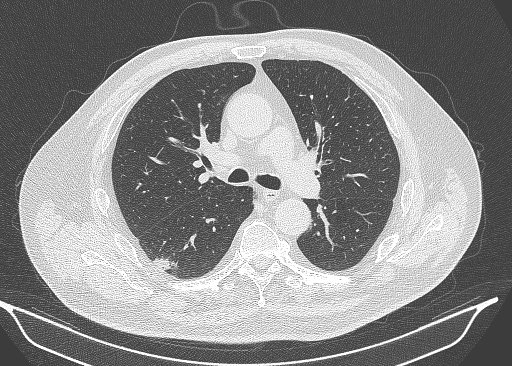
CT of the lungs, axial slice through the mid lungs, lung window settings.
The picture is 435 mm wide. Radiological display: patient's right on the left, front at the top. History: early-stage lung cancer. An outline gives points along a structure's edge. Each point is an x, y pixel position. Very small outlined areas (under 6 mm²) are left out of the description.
- Findings: This slice shows a lesion within the mid right lung, toward the back, about 2.2 x 1.2 cm.
- Position: Its outline runs through 156,257 161,260 164,258 167,258 175,261 177,264 176,266 177,268 175,270 164,269 161,266 157,268 158,266 153,261 154,258.
- Impression: This is the known early-stage lung cancer.